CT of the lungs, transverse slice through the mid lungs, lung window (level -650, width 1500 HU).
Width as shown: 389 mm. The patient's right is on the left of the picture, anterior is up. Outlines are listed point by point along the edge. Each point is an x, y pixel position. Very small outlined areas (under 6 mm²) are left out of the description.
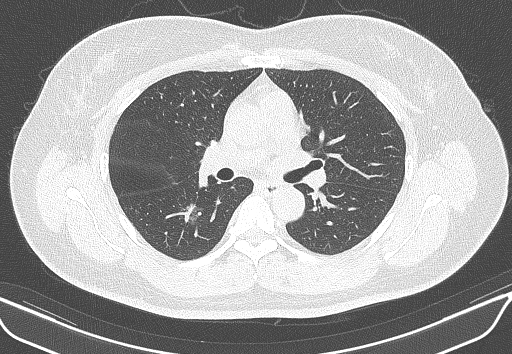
Findings: There is a nodule in the mid right lung, surrounded by aerated lung, posteriorly, measuring about 21 x 16 mm on this slice. Outline: 187,205 200,206 201,209 204,211 205,218 198,219 196,223 193,223 191,221 184,222 180,215 180,210 182,207 185,207.
Conclusion: Concerning for primary lung cancer.